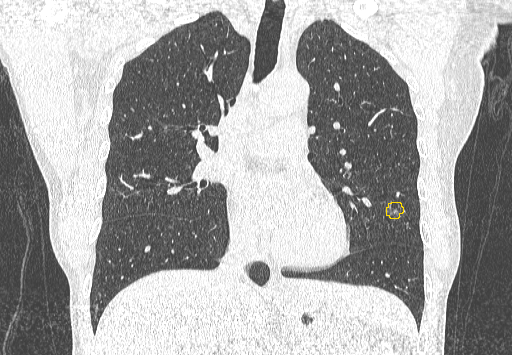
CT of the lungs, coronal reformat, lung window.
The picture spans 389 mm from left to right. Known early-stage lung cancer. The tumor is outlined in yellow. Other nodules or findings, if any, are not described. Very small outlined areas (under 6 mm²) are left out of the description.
There is a nodule within the left lung, with aerated lung around it, measuring about 13 x 12 mm on this plane. This is the known early-stage lung cancer.